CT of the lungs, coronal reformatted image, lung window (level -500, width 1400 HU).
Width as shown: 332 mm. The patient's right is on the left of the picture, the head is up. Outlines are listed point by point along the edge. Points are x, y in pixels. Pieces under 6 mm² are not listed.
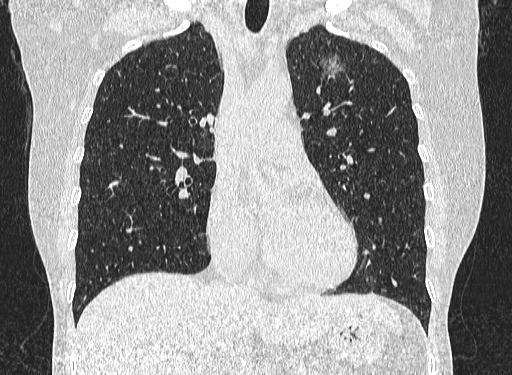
FINDINGS: There is a nodule in the upper left lung, surrounded by aerated lung, measuring about 2.0 x 1.8 cm on this plane. Its outline runs through 331,52 335,52 336,55 339,57 340,61 345,66 345,70 340,78 326,81 322,72 318,70 318,66 322,57 329,56.
Impression: Concerning for primary lung cancer.